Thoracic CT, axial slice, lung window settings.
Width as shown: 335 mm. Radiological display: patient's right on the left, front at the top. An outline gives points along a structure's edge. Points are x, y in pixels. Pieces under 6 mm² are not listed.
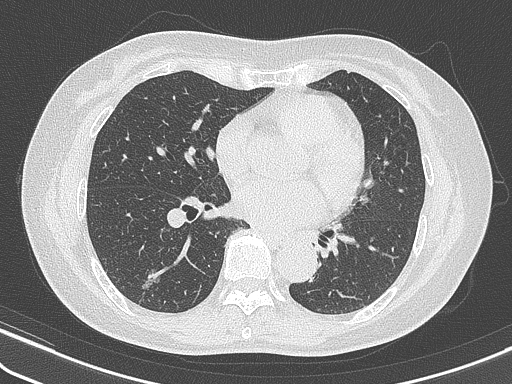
There is a nodule in the right lung, surrounded by aerated lung, toward the back, measuring about 1.6 x 1.1 cm on this slice. Its edge follows 151,269 159,271 161,279 158,283 154,284 152,288 145,289 142,286 142,279 145,279 147,277 147,272. Concerning for primary lung cancer.